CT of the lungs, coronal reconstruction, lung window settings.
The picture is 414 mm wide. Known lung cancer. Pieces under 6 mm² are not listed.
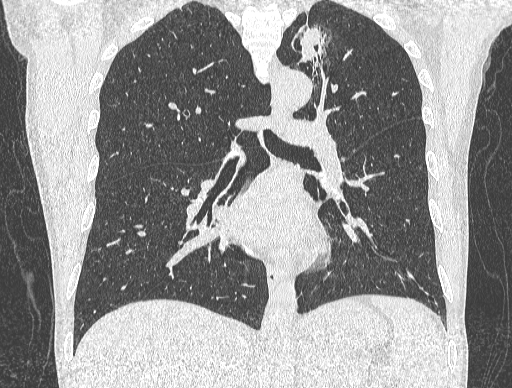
On this image: There is a mass in the upper left lung, measuring about 49 by 33 mm on this plane.
Impression: In keeping with the known lung cancer.